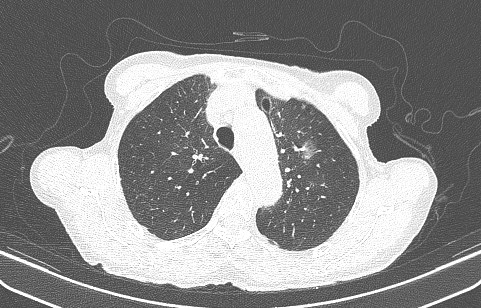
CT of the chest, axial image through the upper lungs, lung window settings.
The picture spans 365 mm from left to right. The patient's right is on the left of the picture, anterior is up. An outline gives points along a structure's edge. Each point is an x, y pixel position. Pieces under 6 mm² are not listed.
Findings: A nodule is seen in the upper left lung, surrounded by aerated lung; it measures about 16 by 13 mm here. Its edge follows (310, 140) (316, 146) (315, 148) (316, 155) (313, 158) (305, 159) (301, 155) (302, 153) (301, 148) (304, 144).
IMPRESSION: Concerning for primary lung cancer.